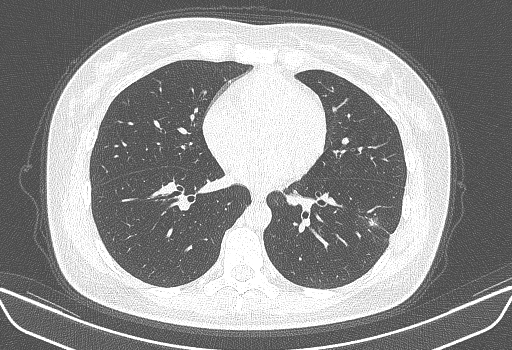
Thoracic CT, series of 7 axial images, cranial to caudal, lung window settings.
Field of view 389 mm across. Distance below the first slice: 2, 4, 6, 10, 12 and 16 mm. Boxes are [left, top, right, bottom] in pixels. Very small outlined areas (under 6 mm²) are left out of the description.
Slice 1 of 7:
Nodule in the left lung, surrounded by aerated lung, posteriorly, about 11 x 6 mm in this plane. The tumor is larger on the slices below. Location on the image: [363, 218, 375, 226].
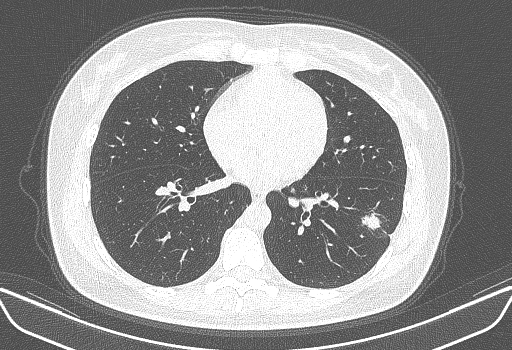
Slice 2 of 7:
The solid nodule measures about 1.6 x 1.4 cm here.
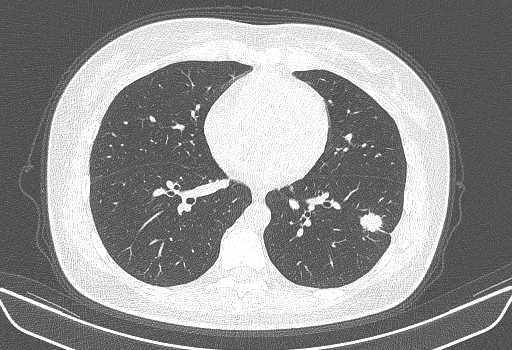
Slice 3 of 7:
At this level it is about 2.1 x 1.6 cm.
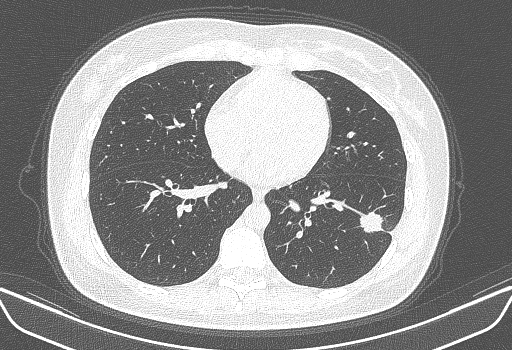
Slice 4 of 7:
It measures about 21 x 18 mm on this slice.
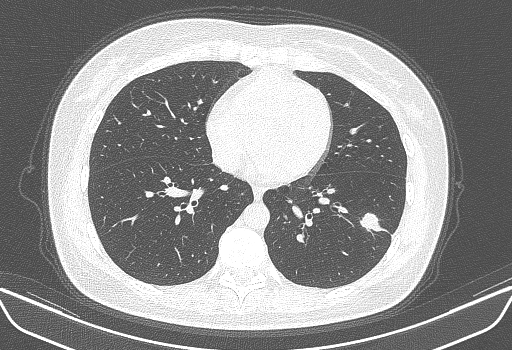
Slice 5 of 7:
There is a solid nodule in the lower left lung, surrounded by aerated lung, posteriorly, measuring about 19 by 16 mm on this slice.
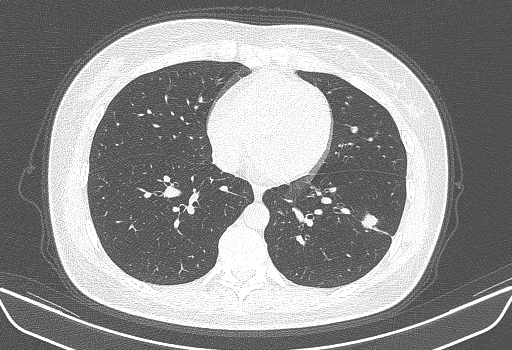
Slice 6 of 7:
At this level it is about 14 by 12 mm. Location on the image: [360, 214, 377, 229].
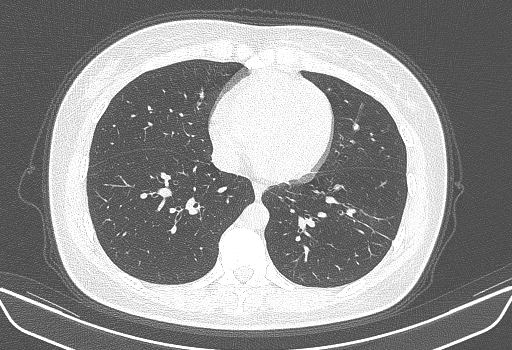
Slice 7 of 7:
It measures about 8 by 5 mm on this slice. This slice lies near the lower end of the tumor. Its bounding box is [366, 217, 375, 223].
IMPRESSION: The solid nodule measures 2.1 x 1.8 cm at its widest and spans 18 mm craniocaudally. Suspicious for primary lung cancer.